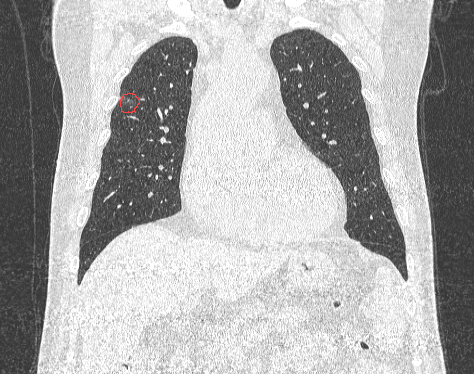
CT of the lungs, coronal reformat, lung window settings.
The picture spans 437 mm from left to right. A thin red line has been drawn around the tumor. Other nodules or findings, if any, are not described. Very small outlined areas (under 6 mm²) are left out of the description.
- Findings: There is a nodule in the right lung, surrounded by aerated lung, measuring about 1.9 x 1.6 cm on this plane.
- Impression: Primary lung cancer should be considered.